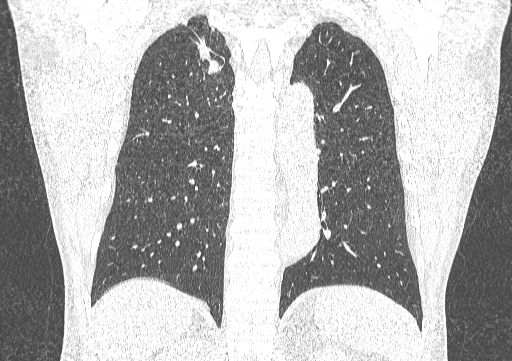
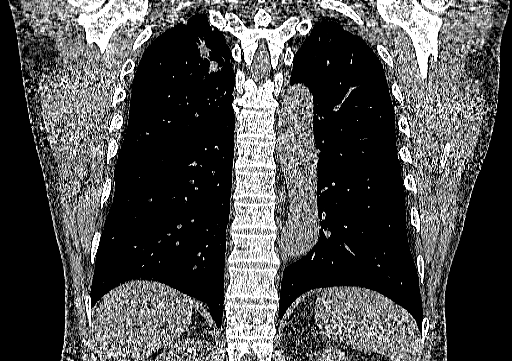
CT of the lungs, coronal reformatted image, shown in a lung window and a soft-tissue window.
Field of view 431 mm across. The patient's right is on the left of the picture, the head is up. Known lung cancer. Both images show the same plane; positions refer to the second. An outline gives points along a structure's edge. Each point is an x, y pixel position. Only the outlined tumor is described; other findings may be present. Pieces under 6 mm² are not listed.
- Findings: There is a mass in the upper right lung, surrounded by aerated lung, measuring about 3.8 x 1.8 cm on this plane. This plane passes near the tumor's edge.
- Position: Its edge follows 196,34 200,37 208,34 208,37 204,39 205,44 213,51 212,56 218,62 216,67 220,69 221,64 224,64 221,71 216,71 213,74 209,73 209,65 201,61 199,50 196,48 198,40.